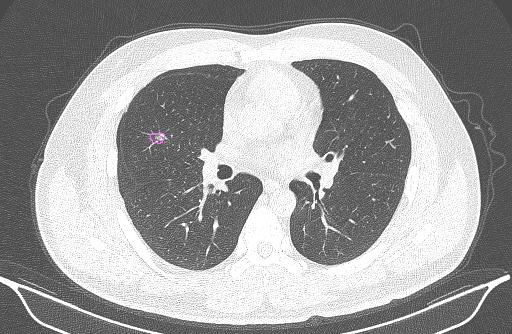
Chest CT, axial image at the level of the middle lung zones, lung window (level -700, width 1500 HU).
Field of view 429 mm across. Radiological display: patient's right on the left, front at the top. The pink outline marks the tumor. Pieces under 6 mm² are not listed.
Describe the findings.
Nodule within the mid right lung, with aerated lung around it, about 11 x 8 mm in this plane. Suspicious for primary lung cancer.